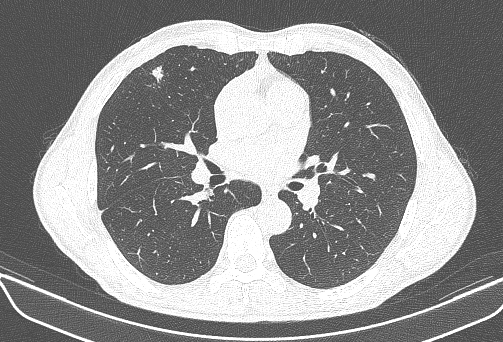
Chest CT, transverse slice at the level of the middle lung zones, lung window (level -700, width 1500 HU).
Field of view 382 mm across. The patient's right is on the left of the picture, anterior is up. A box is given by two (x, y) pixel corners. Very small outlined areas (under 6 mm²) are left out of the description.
Nodule in the mid right lung, surrounded by aerated lung, anteriorly, about 20 x 16 mm in this plane. Its bounding box is (143, 66)-(165, 91). Suspicious for primary lung cancer.